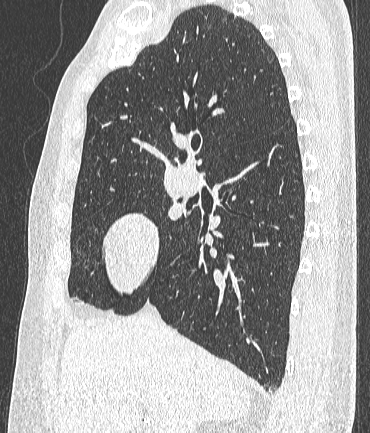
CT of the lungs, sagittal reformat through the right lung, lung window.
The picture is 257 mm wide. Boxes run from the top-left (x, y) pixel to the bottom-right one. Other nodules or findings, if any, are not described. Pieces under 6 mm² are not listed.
Findings: The outlined tumor is cut in two separate parts on this plane. The tumor lies within the upper right lung, with aerated lung around it. Part 1 measures about 10 x 8 mm. Part 2 measures about 5 by 2 mm. This plane passes near the tumor's edge. Part 1. Location on the image: (203, 22) to (213, 32). Part 2. Position: (199, 35) to (201, 41).